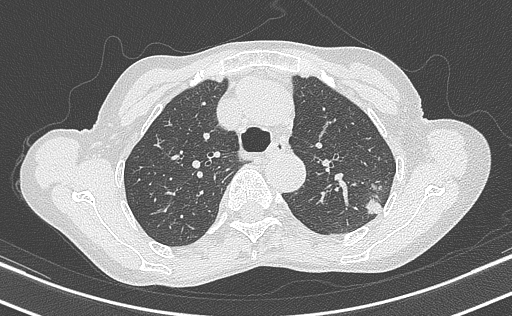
CT of the chest, axial image, lung window settings.
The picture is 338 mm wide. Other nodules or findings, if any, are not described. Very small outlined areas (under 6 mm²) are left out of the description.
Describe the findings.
Lesion in the left lung, posteriorly, about 22 by 18 mm in this plane. This slice lies near the lower end of the tumor.